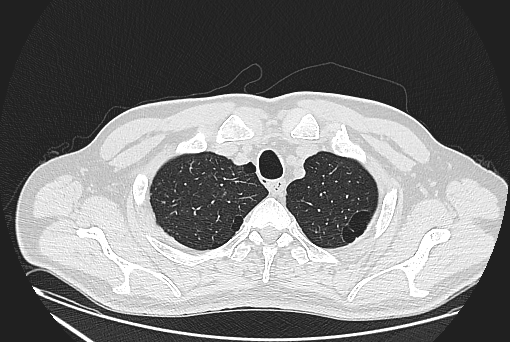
CT of the chest, axial slice at the level of the upper lung zones, lung window settings.
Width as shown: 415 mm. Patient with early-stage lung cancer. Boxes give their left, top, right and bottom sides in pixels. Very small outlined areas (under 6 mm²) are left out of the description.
This slice shows a nodule within the upper right lung, with aerated lung around it, about 10 x 8 mm. It lies within left=220, top=189, right=229, bottom=198. This is the known early-stage lung cancer.